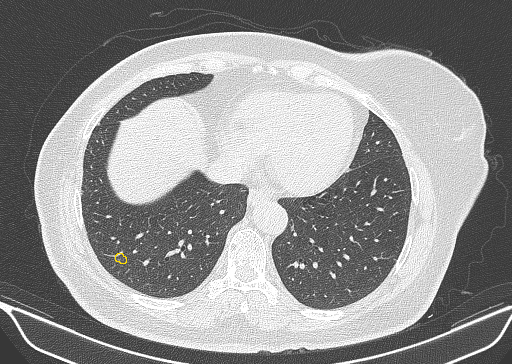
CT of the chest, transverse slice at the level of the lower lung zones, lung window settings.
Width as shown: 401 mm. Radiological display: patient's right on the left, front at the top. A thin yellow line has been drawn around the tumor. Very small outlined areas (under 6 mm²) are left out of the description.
- Findings: This slice shows a nodule within the lower right lung, with aerated lung around it, toward the back, about 9 x 6 mm.
- Impression: Suspicious for primary lung cancer.